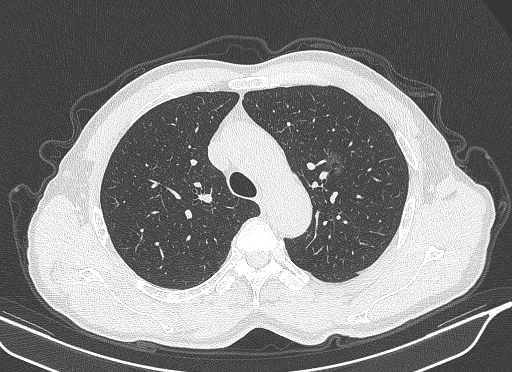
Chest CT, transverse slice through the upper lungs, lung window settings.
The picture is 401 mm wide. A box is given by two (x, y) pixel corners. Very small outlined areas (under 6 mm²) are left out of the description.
This slice shows a ground-glass nodule in the upper left lung, surrounded by aerated lung, about 22 x 18 mm. It lies within (324, 150)-(346, 177). Primary lung cancer should be considered.